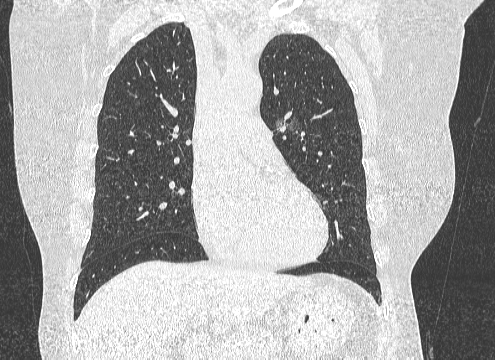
Chest CT, coronal reformat, lung window settings.
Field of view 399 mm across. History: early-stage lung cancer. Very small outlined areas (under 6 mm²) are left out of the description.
There is a ground-glass nodule within the mid left lung, with aerated lung around it, measuring about 23 by 15 mm on this plane. This is the known early-stage lung cancer.